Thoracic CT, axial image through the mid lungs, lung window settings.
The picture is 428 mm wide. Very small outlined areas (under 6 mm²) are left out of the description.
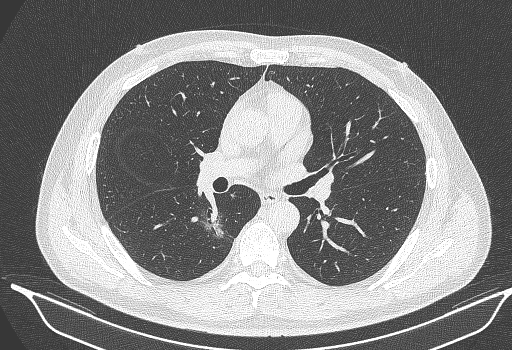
- Findings: There is a nodule in the mid right lung, posteriorly, measuring about 30 x 19 mm on this slice.
- Impression: Primary lung cancer should be considered.